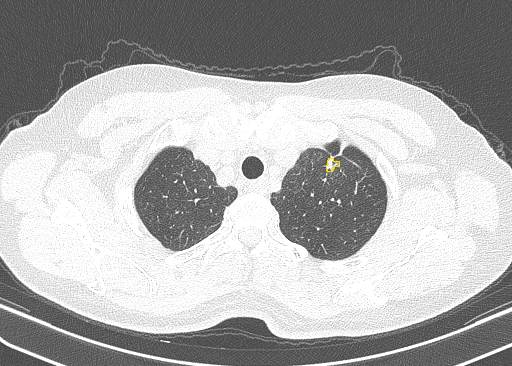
CT of the chest, transverse slice through the upper lungs, lung window (level -700, width 1500 HU).
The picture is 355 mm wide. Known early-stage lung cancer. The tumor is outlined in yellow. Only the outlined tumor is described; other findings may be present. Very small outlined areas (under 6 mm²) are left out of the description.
Description: Nodule within the upper left lung, with aerated lung around it, anteriorly, about 10 by 8 mm in this plane. This slice lies near the upper end of the tumor.